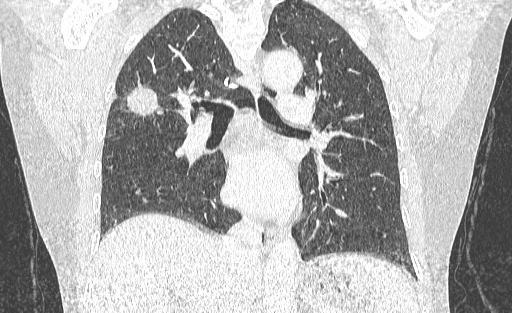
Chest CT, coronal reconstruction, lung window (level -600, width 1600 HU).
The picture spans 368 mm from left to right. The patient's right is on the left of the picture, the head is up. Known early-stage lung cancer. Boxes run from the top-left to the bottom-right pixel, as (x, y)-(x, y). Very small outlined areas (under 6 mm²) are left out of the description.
On this image: There is a solid nodule in the right lung, surrounded by aerated lung, measuring about 27 by 23 mm on this plane. Its bounding box is (127, 83)-(157, 117).
Impression: This is the known early-stage lung cancer.